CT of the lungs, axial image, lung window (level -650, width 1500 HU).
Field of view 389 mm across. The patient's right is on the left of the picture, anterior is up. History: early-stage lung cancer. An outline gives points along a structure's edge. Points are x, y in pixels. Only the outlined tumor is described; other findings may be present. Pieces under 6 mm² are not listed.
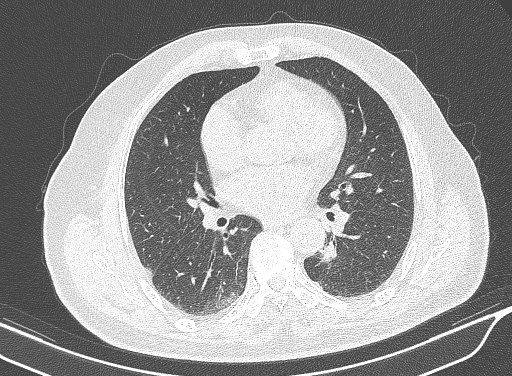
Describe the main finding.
Nodule in the left lung, posteriorly, about 1.9 x 1.3 cm in this plane. This slice lies near the upper end of the tumor.
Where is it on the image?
Outline: 329,242 331,245 334,246 333,252 335,255 335,258 330,260 329,266 323,261 323,256 325,254 324,253 319,254 319,251 323,250 324,247.